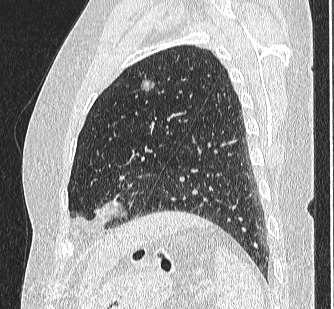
Chest CT, sagittal reformat through the left lung, lung window settings.
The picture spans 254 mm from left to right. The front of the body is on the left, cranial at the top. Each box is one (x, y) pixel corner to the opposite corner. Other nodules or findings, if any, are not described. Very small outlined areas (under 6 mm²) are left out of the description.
- Findings: There is a nodule in the left lung, surrounded by aerated lung, measuring about 1.2 x 1.2 cm on this plane.
- Position: It lies within (141, 78) to (154, 91).
- Impression: Concerning for primary lung cancer.